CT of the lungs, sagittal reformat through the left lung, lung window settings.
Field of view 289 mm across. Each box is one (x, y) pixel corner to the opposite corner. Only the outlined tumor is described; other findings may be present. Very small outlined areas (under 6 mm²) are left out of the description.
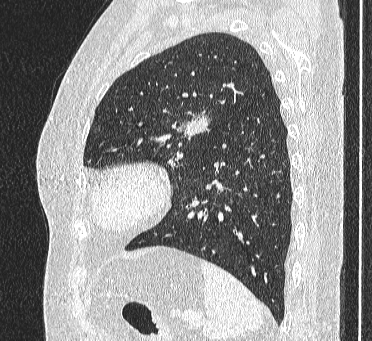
Solid nodule in the mid left lung, surrounded by aerated lung, about 24 by 22 mm in this plane. Position: (183, 113) to (211, 138). Suspicious for primary lung cancer.